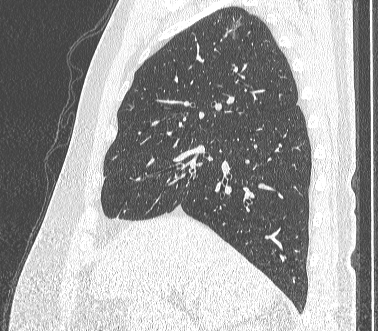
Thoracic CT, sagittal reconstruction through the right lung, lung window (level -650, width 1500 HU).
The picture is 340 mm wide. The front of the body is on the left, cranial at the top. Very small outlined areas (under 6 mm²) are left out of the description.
On this image: Pure ground-glass nodule within the upper right lung, with aerated lung around it, about 1.9 x 1.4 cm in this plane.
Conclusion: Suspicious for primary lung cancer.